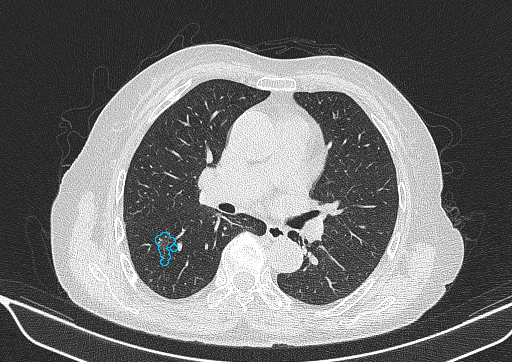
CT of the chest, axial image through the mid lungs, lung window.
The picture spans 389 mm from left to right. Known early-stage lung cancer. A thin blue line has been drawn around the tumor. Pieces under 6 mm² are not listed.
- Findings: The outlined tumor is cut in two separate parts on this slice. The tumor lies within the mid right lung, with aerated lung around it, toward the back. Part 1 measures about 24 x 15 mm. Part 2 measures about 5 by 5 mm.
- Impression: In keeping with the known early-stage lung cancer.